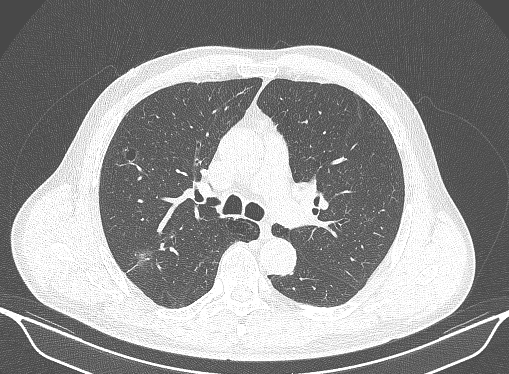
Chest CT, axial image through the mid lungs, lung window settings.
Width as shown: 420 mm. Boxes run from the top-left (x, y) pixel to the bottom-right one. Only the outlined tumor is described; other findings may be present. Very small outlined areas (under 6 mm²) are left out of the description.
Nodule in the mid right lung, surrounded by aerated lung, posteriorly, about 2.0 x 1.8 cm in this plane. Position: (134, 250) to (153, 269). Suspicious for primary lung cancer.